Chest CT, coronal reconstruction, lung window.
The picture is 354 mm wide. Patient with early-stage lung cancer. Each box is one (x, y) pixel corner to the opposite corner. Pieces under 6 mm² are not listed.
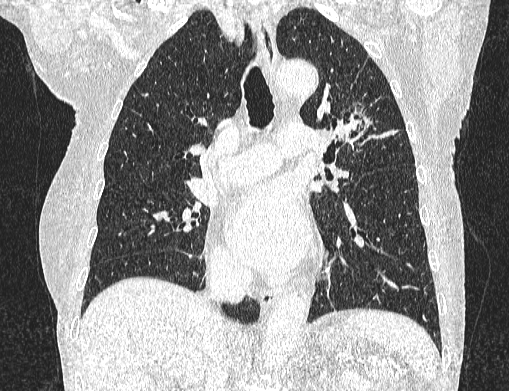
Description: Two separate areas of tumor are outlined on this plane. The tumor lies within the left lung, with aerated lung around it. Part 1 measures about 32 by 23 mm. Part 2 measures about 5 by 3 mm. Part 1. It lies within (335, 104) to (371, 146). Part 2. Position: (364, 134) to (367, 140).
Conclusion: In keeping with the known early-stage lung cancer.